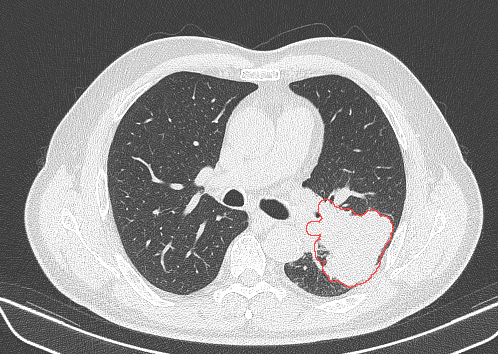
Thoracic CT, transverse slice through the mid lungs, lung window settings.
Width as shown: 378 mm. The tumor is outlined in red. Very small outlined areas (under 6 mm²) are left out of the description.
This slice shows a solid mass within the mid left lung, toward the back, about 69 by 63 mm. Concerning for primary lung cancer.